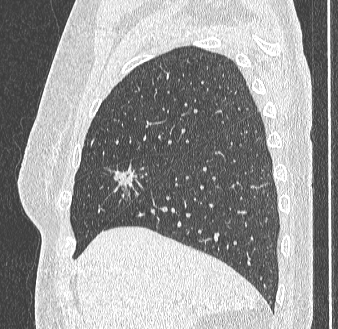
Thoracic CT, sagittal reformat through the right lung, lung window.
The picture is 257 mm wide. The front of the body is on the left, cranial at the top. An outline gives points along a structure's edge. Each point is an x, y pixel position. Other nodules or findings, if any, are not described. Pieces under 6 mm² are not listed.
On this image: There is a solid nodule within the right lung, with aerated lung around it, measuring about 20 by 15 mm on this plane. Outline: 129,167 131,168 134,174 138,174 138,179 135,180 134,185 130,185 129,183 128,185 122,185 117,179 113,179 113,174 116,174 117,171 121,170 126,171.
IMPRESSION: Concerning for primary lung cancer.